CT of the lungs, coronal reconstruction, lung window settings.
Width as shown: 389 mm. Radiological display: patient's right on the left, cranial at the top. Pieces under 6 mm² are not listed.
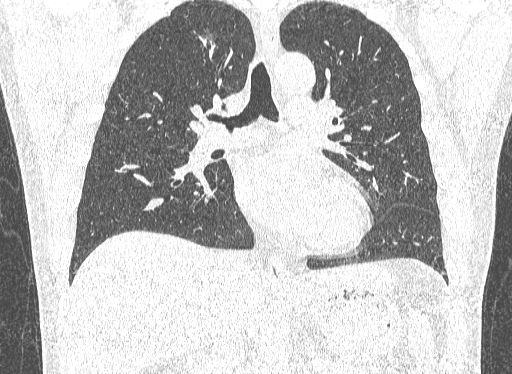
- Findings: A nodule is seen within the upper right lung, with aerated lung around it; it measures about 21 x 13 mm here.
- Impression: Concerning for primary lung cancer.